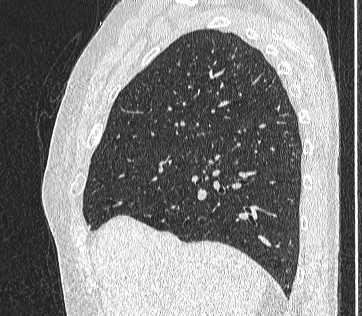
CT of the lungs, sagittal reconstruction of the right lung, lung window (level -500, width 1400 HU).
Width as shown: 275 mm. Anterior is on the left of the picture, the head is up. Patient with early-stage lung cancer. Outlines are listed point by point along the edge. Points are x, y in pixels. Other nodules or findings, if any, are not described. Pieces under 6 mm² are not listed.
Findings: A nodule is seen within the mid right lung, with aerated lung around it, posteriorly; it measures about 10 x 7 mm here. This plane passes near the tumor's edge. Outline: 245,126 247,128 250,128 250,133 245,133 243,130 241,133 239,132 239,129 240,128 243,129.